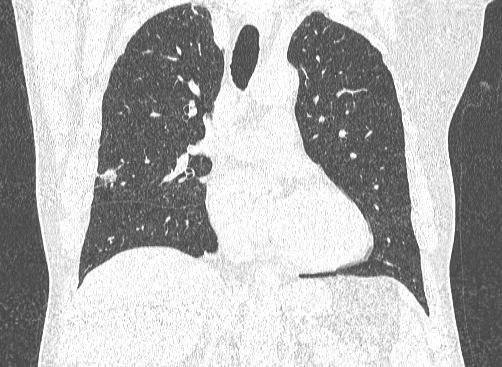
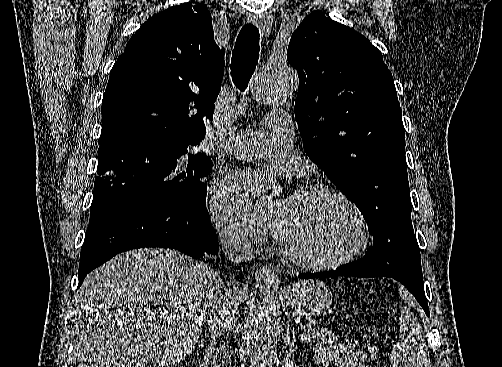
Chest CT, coronal reformat, shown in a lung window and a soft-tissue window.
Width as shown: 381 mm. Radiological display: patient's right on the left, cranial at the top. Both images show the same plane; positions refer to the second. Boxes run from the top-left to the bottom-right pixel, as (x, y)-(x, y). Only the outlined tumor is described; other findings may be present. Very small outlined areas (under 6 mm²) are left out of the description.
Nodule in the mid right lung, surrounded by aerated lung, about 16 by 14 mm in this plane. Position: (101, 167)-(117, 187). Primary lung cancer should be considered.